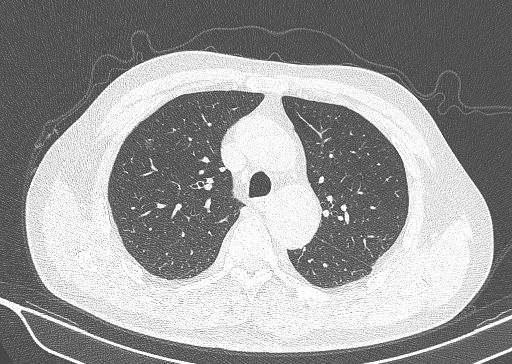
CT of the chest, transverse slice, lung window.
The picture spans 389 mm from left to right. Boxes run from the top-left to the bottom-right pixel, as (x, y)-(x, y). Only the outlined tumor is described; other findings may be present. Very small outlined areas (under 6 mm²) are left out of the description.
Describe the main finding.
This slice shows a pure ground-glass nodule in the upper right lung, surrounded by aerated lung, toward the front, about 10 x 7 mm. Concerning for primary lung cancer.
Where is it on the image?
It lies within (145, 142)-(157, 151).